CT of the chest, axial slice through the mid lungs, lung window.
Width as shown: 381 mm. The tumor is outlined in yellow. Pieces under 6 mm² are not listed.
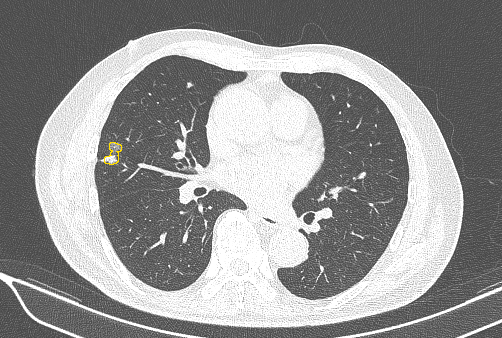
Nodule within the mid right lung, with aerated lung around it, about 17 by 12 mm in this plane. Suspicious for primary lung cancer.